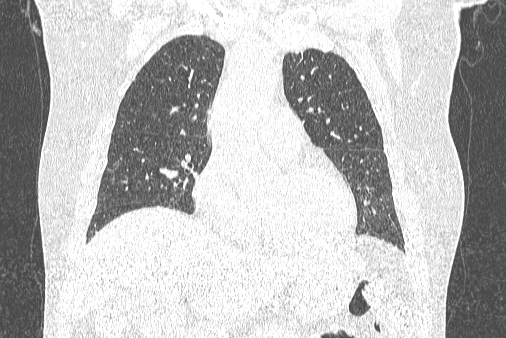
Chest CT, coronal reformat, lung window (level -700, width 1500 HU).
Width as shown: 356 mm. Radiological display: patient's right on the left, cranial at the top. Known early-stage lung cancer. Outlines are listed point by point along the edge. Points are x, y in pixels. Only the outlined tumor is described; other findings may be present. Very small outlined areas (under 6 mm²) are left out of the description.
FINDINGS: Nodule within the right lung, about 6 x 6 mm in this plane. This plane passes near the tumor's edge. Outline: 109,166 113,166 115,168 115,171 113,173 109,173 108,171.